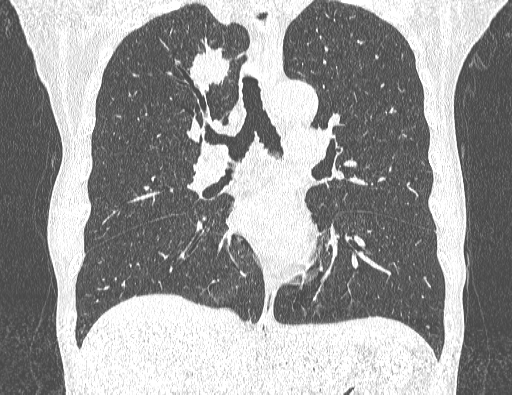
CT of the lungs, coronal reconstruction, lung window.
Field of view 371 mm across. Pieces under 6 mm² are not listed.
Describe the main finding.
Solid nodule within the upper right lung, about 3.2 x 2.8 cm in this plane. Primary lung cancer should be considered.